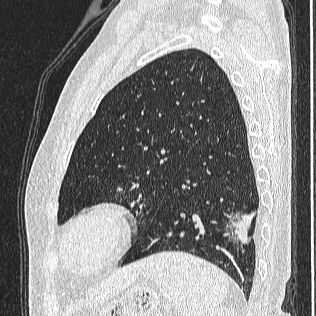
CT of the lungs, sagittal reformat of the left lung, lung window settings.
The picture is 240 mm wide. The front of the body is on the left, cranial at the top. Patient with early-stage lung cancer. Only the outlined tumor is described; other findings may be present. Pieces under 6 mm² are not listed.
Findings: A lesion is seen in the lower left lung, surrounded by aerated lung, toward the back; it measures about 2.8 x 2.2 cm here.
Impression: This is the known early-stage lung cancer.